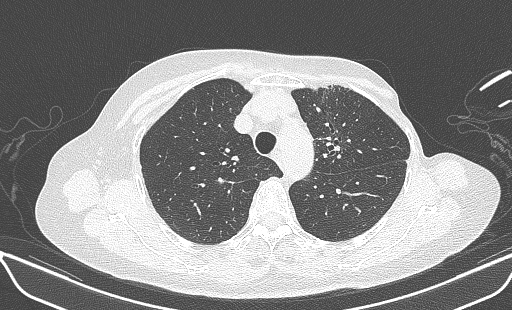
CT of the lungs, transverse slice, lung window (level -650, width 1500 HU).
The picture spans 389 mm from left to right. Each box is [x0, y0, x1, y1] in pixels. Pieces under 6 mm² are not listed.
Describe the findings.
The outlined tumor is cut in two separate parts on this slice. The tumor lies in the right lung. Part 1 measures about 15 by 8 mm. Part 2 measures about 5 by 3 mm. The tumor is larger on the slices below.
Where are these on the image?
Part 1. Location on the image: [216, 177, 234, 185]. Part 2. It lies within [243, 182, 248, 185].